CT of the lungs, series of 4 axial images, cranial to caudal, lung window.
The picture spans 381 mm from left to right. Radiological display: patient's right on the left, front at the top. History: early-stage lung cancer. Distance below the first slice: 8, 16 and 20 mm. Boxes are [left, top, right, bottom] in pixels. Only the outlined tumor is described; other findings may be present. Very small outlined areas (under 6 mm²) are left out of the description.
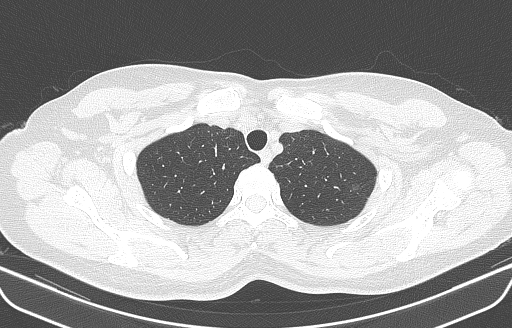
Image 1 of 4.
A nodule is seen in the upper left lung, surrounded by aerated lung; it measures about 9 x 8 mm here. The tumor is larger on the slices below. Position: [351, 184, 360, 194].
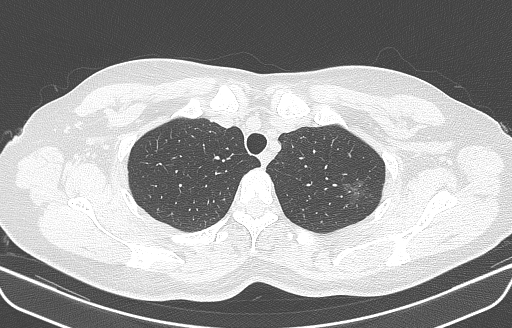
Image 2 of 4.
At this level it is about 2.2 x 1.7 cm. Its bounding box is [342, 180, 363, 207].
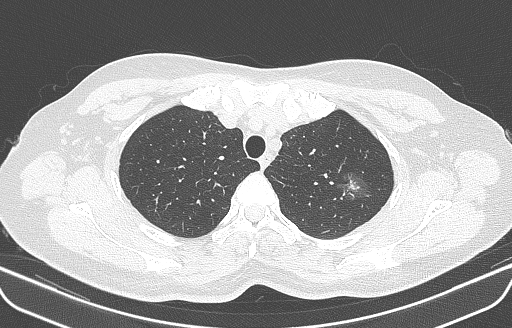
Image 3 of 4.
The nodule measures about 24 by 23 mm here. Location on the image: [338, 172, 368, 202].
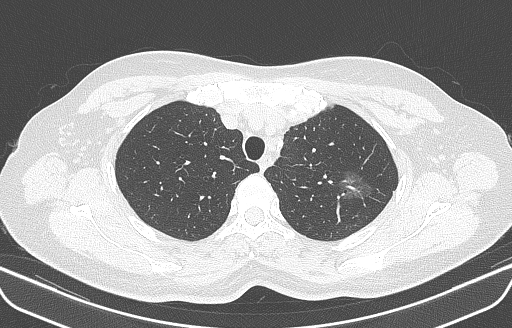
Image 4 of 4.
At this level it is about 2.8 x 2.4 cm. Its bounding box is [338, 170, 370, 200].
Summary: Nodule measuring 28 x 24 mm on its widest slice and 32 mm from top to bottom, volume about 7.5 mL. This is the known early-stage lung cancer.